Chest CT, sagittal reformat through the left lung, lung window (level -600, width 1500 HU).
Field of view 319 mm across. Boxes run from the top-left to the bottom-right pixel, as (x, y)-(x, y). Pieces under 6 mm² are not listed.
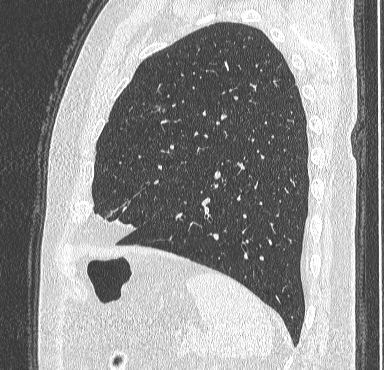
On this image: A nodule is seen in the left lung, surrounded by aerated lung, toward the front; it measures about 15 by 10 mm here. Its bounding box is (153, 101)-(170, 113).
Summary: Primary lung cancer should be considered.